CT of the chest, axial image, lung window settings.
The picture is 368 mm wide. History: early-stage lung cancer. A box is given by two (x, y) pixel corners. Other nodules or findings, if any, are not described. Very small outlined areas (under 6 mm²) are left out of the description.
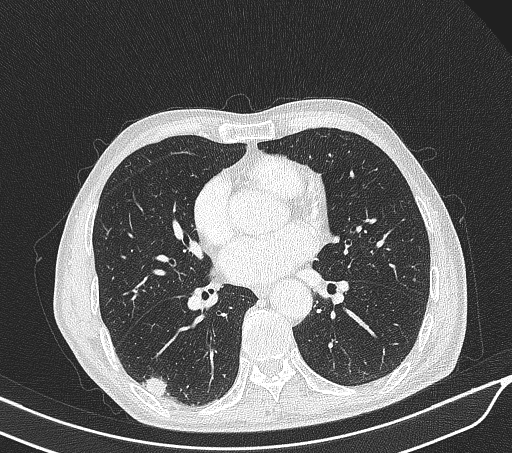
Solid nodule within the right lung, toward the back, about 1.8 x 1.6 cm in this plane. Location on the image: (145, 375)-(168, 396). In keeping with the known early-stage lung cancer.